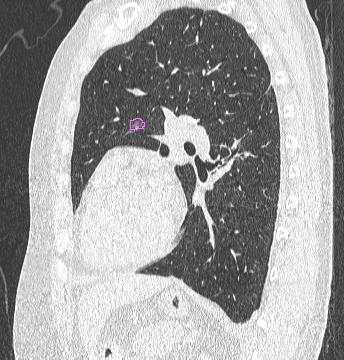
Thoracic CT, sagittal reconstruction through the left lung, lung window settings.
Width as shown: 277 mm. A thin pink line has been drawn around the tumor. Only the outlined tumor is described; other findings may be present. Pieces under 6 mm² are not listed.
A nodule is seen in the mid left lung, surrounded by aerated lung; it measures about 11 by 8 mm here. This plane passes near the tumor's edge.